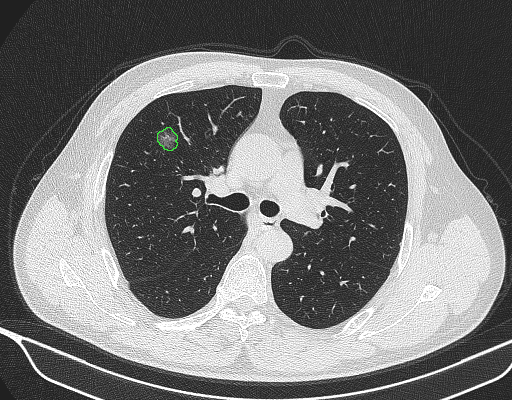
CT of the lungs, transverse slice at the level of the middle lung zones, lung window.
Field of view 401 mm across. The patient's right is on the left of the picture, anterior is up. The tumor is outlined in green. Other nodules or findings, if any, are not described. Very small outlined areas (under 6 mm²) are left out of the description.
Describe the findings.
There is a pure ground-glass nodule in the mid right lung, surrounded by aerated lung, toward the front, measuring about 1.8 x 1.5 cm on this slice. Concerning for primary lung cancer.